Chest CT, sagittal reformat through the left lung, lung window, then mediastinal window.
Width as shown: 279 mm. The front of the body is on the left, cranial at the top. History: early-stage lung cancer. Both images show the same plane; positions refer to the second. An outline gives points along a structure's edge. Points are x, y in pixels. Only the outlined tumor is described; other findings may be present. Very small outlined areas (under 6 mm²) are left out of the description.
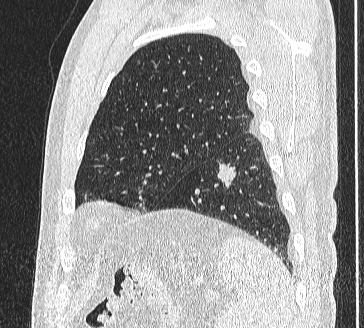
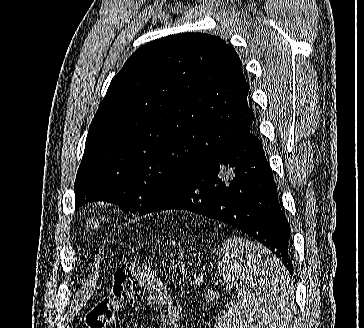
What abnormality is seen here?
There is a solid nodule within the lower left lung, with aerated lung around it, posteriorly, measuring about 1.9 x 1.5 cm on this plane. In keeping with the known early-stage lung cancer.
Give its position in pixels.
Its outline runs through 220,164 231,164 232,165 232,171 235,173 235,176 230,185 225,185 221,178 217,177 217,172 219,171.